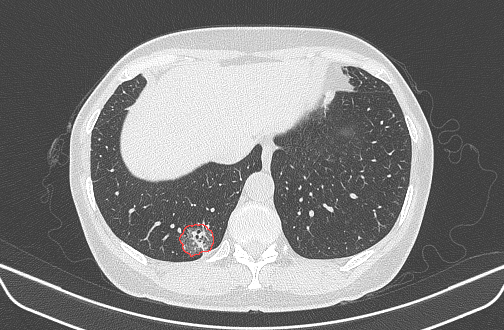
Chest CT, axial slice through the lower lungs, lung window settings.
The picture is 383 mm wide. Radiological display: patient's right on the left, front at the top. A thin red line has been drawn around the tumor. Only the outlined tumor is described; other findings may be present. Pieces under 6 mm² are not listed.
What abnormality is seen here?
A nodule is seen in the lower right lung, posteriorly; it measures about 25 x 24 mm here. Primary lung cancer should be considered.